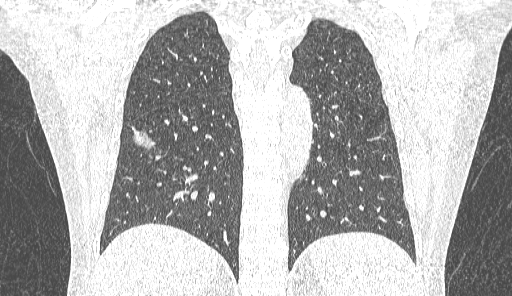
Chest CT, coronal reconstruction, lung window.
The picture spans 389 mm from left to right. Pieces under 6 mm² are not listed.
Findings: This plane shows a nodule within the mid right lung, with aerated lung around it, about 21 x 20 mm.
Impression: Concerning for primary lung cancer.